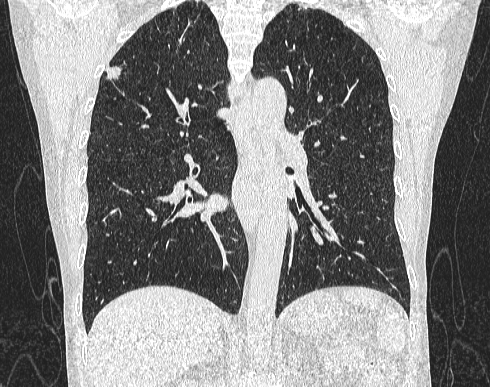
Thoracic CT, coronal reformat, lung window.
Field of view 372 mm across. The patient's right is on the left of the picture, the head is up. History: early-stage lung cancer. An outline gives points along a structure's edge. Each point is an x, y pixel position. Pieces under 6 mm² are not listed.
FINDINGS: This plane shows a solid nodule in the upper right lung, about 1.6 x 1.6 cm. Its edge follows 108,64 121,66 123,68 123,78 119,78 118,81 107,81 106,76.
IMPRESSION: In keeping with the known early-stage lung cancer.